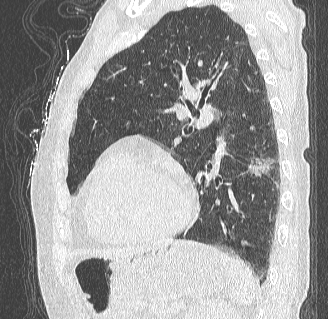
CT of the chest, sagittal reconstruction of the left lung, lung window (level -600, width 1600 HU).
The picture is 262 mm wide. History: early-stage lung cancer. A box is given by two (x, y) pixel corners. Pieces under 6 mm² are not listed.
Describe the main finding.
There is a nodule within the left lung, with aerated lung around it, toward the back, measuring about 22 x 20 mm on this plane. This is the known early-stage lung cancer.
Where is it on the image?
Its bounding box is (249, 156)-(272, 178).